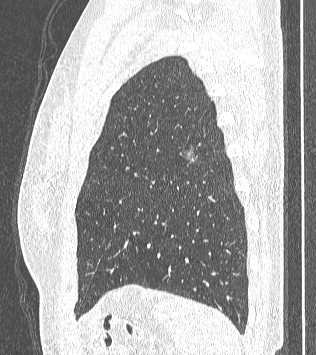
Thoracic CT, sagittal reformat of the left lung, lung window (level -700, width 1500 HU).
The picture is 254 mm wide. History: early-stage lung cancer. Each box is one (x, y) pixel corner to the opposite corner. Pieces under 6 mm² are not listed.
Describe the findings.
Nodule within the mid left lung, with aerated lung around it, about 16 x 13 mm in this plane. In keeping with the known early-stage lung cancer.
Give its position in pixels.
Location on the image: (184, 146) to (196, 163).